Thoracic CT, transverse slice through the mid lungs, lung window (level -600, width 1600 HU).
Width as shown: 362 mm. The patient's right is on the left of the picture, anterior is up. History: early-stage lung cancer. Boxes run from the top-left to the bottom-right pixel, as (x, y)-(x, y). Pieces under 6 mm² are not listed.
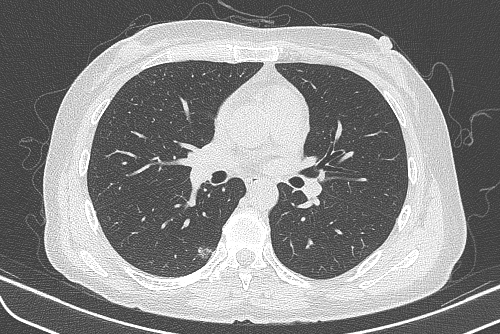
FINDINGS: Nodule within the mid right lung, toward the back, about 1.2 x 1.0 cm in this plane. Position: (196, 247)-(211, 259).
Conclusion: This is the known early-stage lung cancer.